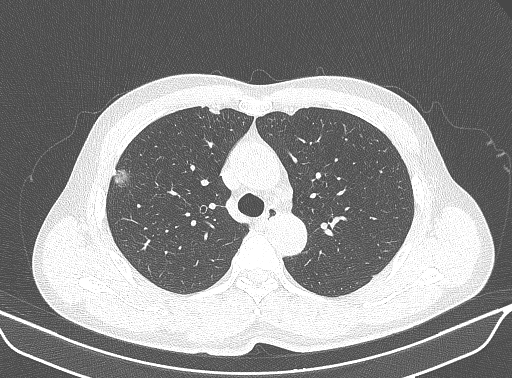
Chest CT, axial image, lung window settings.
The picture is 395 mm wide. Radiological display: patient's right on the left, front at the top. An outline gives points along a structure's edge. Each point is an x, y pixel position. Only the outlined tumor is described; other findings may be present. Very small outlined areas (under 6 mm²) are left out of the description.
A nodule is seen within the upper right lung; it measures about 1.7 x 1.5 cm here. Outline: (119, 169) (126, 170) (130, 174) (129, 179) (131, 180) (132, 183) (126, 189) (114, 184) (114, 181) (116, 178) (115, 172). Concerning for primary lung cancer.